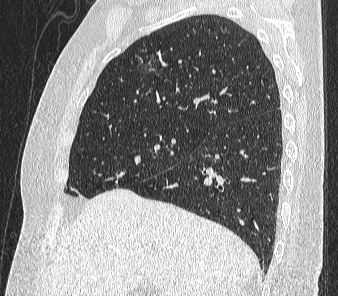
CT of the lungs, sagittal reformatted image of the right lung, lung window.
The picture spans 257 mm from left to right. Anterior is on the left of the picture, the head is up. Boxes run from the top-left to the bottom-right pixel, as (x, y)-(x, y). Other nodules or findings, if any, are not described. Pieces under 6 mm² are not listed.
This plane shows a nodule within the upper right lung, with aerated lung around it, toward the front, about 1.4 x 1.3 cm. Location on the image: (138, 58)-(153, 73). Concerning for primary lung cancer.